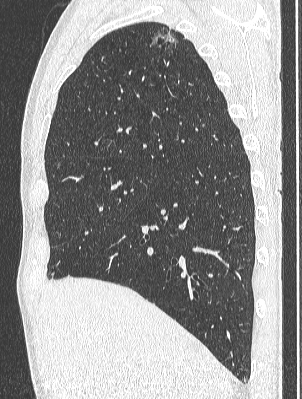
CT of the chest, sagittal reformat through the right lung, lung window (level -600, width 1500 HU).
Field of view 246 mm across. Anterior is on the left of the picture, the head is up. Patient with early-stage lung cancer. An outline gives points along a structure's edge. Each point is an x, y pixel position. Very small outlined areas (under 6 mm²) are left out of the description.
- Findings: There is a lesion in the upper right lung, surrounded by aerated lung, measuring about 23 x 18 mm on this plane.
- Position: Its outline runs through 161,27 165,29 170,29 172,31 171,36 173,38 178,38 179,42 174,43 172,46 167,46 164,48 159,47 159,44 155,43 152,40 152,37 155,29 158,29.
- Impression: In keeping with the known early-stage lung cancer.